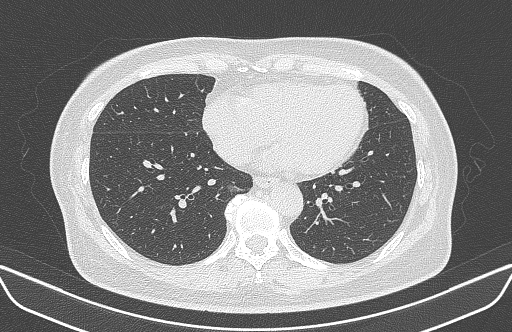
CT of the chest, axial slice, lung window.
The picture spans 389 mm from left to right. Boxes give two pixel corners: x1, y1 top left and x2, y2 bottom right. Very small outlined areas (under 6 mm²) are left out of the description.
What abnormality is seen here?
A nodule is seen in the lower right lung; it measures about 14 x 8 mm here. Concerning for primary lung cancer.
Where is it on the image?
Its bounding box is x1=229 y1=184 x2=246 y2=193.